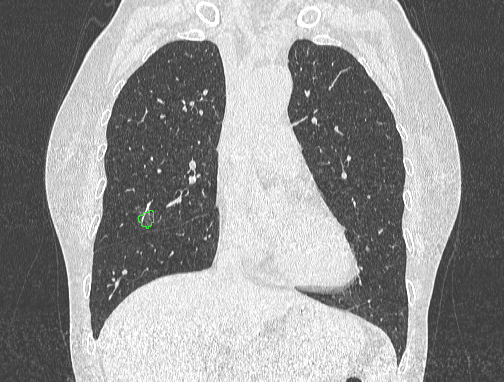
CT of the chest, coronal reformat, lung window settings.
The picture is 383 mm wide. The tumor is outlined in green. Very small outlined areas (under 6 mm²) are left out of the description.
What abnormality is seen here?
There is a nodule in the right lung, surrounded by aerated lung, measuring about 13 x 11 mm on this plane. Suspicious for primary lung cancer.